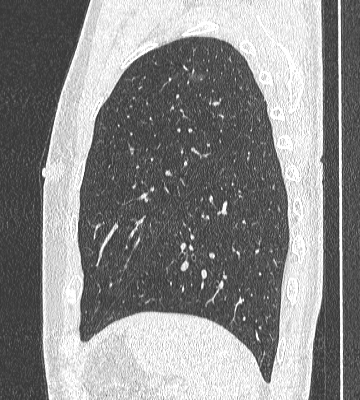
Thoracic CT, sagittal reconstruction through the left lung, lung window.
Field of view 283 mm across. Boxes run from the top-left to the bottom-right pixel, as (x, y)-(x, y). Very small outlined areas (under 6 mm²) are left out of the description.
On this image: A lesion is seen within the upper left lung, with aerated lung around it; it measures about 7 x 5 mm here. This plane passes near the tumor's edge. It lies within (189, 74)-(195, 82).